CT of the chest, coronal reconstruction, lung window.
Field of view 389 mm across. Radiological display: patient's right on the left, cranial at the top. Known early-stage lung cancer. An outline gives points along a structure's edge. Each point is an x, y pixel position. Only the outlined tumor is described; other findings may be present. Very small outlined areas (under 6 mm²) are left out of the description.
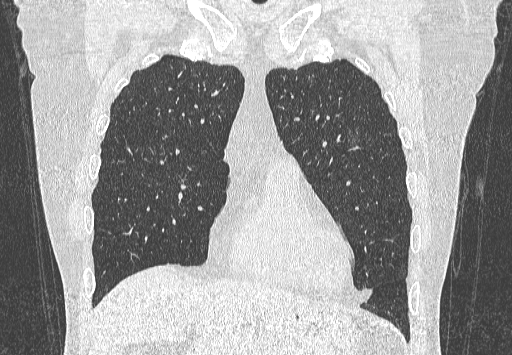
- Findings: A nodule is seen within the mid left lung, with aerated lung around it; it measures about 1.4 x 1.1 cm here.
- Position: (351, 132) (356, 133) (359, 137) (358, 145) (352, 149) (347, 145) (346, 142) (346, 138) (349, 136) (349, 133).
- Impression: This is the known early-stage lung cancer.